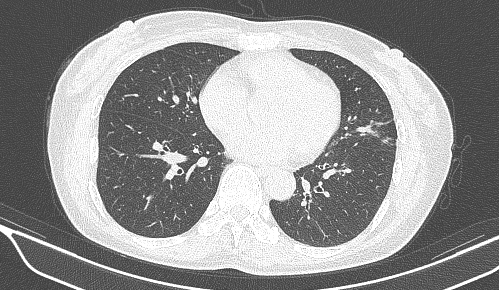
CT of the chest, series of 5 axial images, cranial to caudal, lung window.
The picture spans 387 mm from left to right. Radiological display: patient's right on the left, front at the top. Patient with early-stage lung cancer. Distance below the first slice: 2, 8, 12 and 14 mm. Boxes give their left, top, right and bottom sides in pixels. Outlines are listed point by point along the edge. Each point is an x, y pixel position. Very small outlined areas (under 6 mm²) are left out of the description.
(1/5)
There is a nodule within the lower left lung, with aerated lung around it, measuring about 1.4 x 1.2 cm on this slice. Its outline runs through (375, 122) (378, 125) (373, 130) (376, 131) (377, 133) (380, 132) (382, 134) (380, 137) (376, 135) (370, 135) (366, 131).
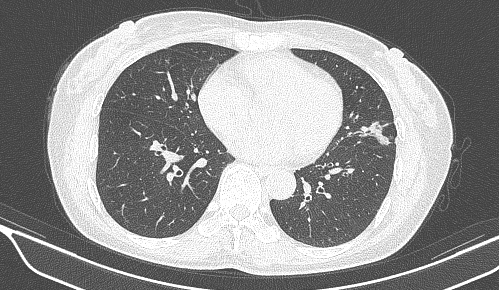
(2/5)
At this level it is about 2.2 x 1.6 cm. Its bounding box is left=365, top=120, right=388, bottom=145.
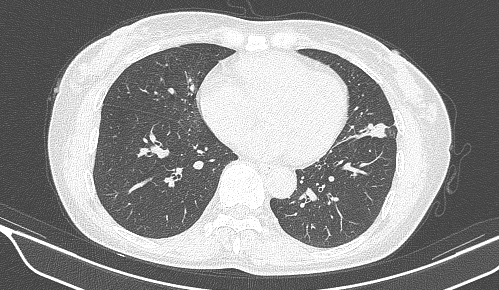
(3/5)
At this level it is about 18 x 14 mm. Position: left=365, top=122, right=386, bottom=138.
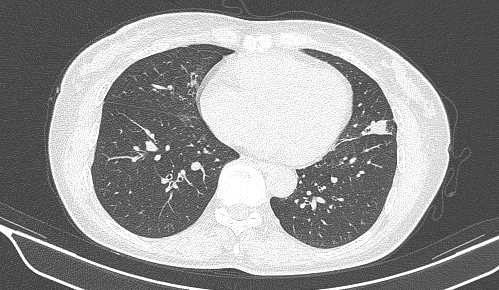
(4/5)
At this level it is about 22 by 13 mm. It lies within left=361, top=120, right=389, bottom=136.
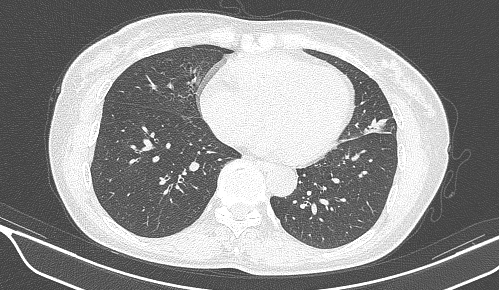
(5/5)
At this level it is about 21 x 17 mm. Location on the image: left=364, top=117, right=388, bottom=134.
IMPRESSION: The nodule measures 22 x 16 mm at its widest and spans 18 mm craniocaudally. In keeping with the known early-stage lung cancer.